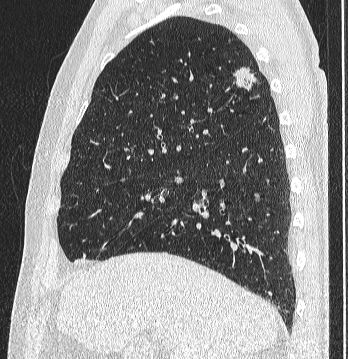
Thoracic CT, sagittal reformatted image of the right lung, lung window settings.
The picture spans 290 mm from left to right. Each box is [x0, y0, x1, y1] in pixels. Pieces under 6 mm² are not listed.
FINDINGS: There is a solid nodule in the upper right lung, surrounded by aerated lung, posteriorly, measuring about 2.2 x 2.1 cm on this plane. Location on the image: [232, 66, 256, 89].
IMPRESSION: Primary lung cancer should be considered.